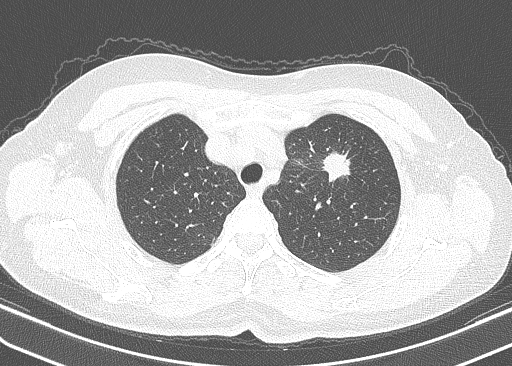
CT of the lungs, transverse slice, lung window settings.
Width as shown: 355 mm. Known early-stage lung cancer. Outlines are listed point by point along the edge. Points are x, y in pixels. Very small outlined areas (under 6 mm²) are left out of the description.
There is a solid nodule in the upper left lung, surrounded by aerated lung, measuring about 23 by 22 mm on this slice. Its outline runs through 333,152 336,152 340,155 344,155 348,159 348,167 349,170 352,172 352,175 344,175 340,178 336,178 334,182 330,182 329,172 324,171 323,167 324,159 327,158 328,155. In keeping with the known early-stage lung cancer.